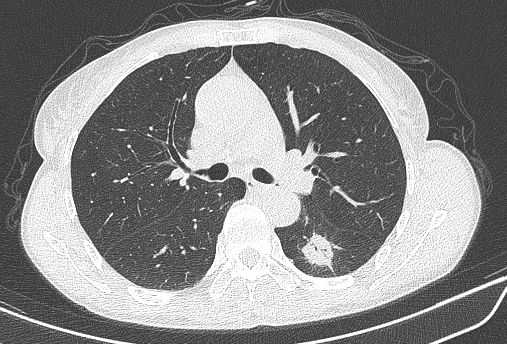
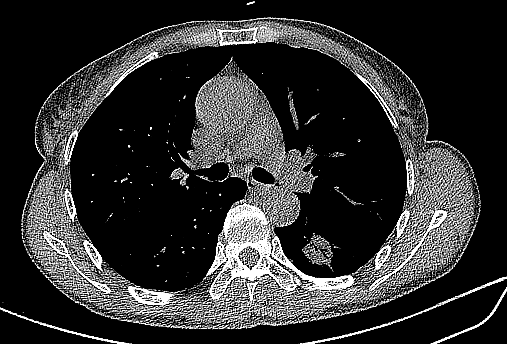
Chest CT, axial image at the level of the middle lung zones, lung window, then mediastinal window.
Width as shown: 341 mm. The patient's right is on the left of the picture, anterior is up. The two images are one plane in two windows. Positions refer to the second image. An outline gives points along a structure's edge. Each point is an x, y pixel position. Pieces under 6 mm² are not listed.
- Findings: This slice shows a solid nodule within the mid left lung, with aerated lung around it, toward the back, about 25 x 21 mm.
- Position: (313, 233) (324, 235) (326, 240) (333, 248) (333, 262) (327, 267) (309, 264) (306, 262) (303, 256) (302, 248) (304, 244) (310, 240) (310, 237).
- Impression: Suspicious for primary lung cancer.